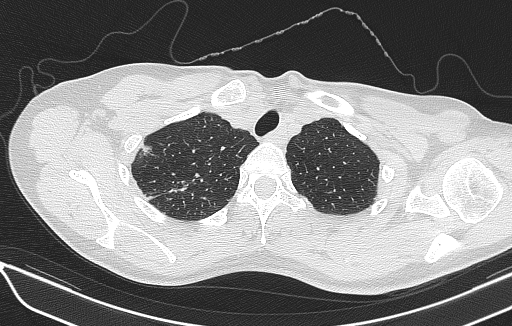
Thoracic CT, transverse slice through the upper lungs, lung window settings.
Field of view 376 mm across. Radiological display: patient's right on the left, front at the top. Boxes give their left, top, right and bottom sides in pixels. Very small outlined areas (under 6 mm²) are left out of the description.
Nodule in the upper right lung, about 11 by 9 mm in this plane. Its bounding box is left=140, top=145, right=153, bottom=156. Primary lung cancer should be considered.